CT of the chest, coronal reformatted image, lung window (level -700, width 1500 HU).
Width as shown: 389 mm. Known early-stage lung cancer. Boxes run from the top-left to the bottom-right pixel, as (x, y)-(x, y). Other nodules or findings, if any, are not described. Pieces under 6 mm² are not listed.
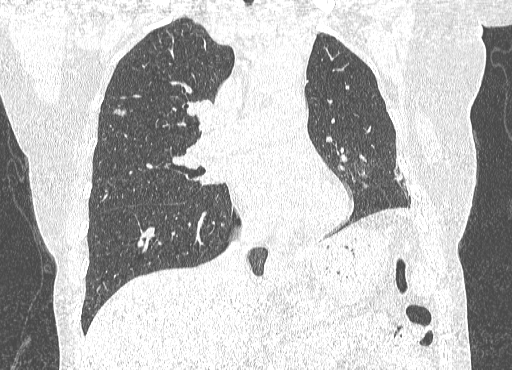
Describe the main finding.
This plane shows a nodule in the right lung, surrounded by aerated lung, about 14 x 10 mm. This is the known early-stage lung cancer.
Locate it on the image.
Its bounding box is (113, 105)-(130, 116).